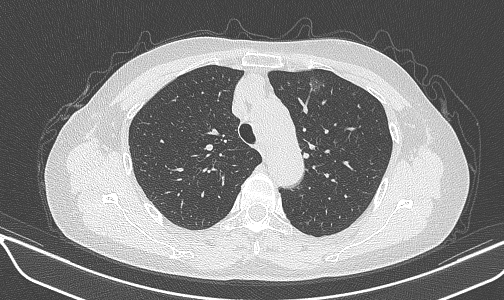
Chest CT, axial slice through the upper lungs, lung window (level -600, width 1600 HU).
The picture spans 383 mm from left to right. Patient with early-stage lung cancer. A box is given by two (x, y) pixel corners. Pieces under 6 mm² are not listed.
{"findings": "There is a ground-glass nodule in the upper left lung, surrounded by aerated lung, anteriorly, measuring about 14 x 13 mm on this slice.", "position": "Its bounding box is (309, 76)-(323, 92).", "impression": "This is the known early-stage lung cancer."}